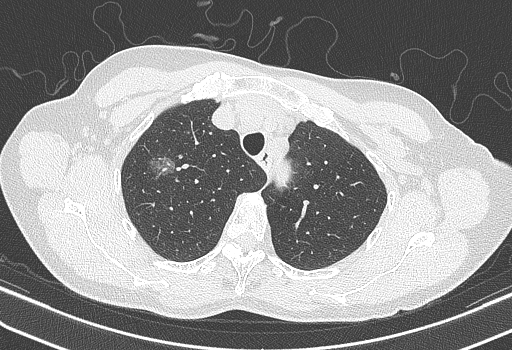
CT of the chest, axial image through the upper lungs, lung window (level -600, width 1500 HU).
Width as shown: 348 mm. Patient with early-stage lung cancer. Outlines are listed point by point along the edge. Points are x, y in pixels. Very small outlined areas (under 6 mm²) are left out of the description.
- Findings: A nodule is seen within the upper right lung, with aerated lung around it; it measures about 21 by 17 mm here.
- Position: 162,154 172,156 177,162 177,170 175,176 169,176 168,174 166,174 165,176 158,175 152,169 152,164 149,162 150,160 152,158 159,159.
- Impression: This is the known early-stage lung cancer.